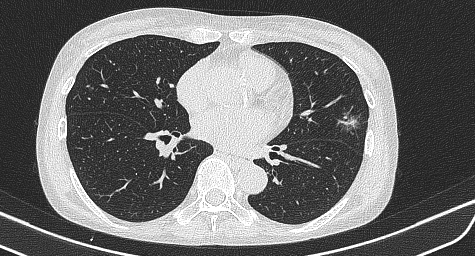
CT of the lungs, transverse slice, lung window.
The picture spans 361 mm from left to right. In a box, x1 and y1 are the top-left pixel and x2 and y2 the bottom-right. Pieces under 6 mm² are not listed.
A nodule is seen in the mid left lung, surrounded by aerated lung; it measures about 21 by 18 mm here. Its bounding box is x1=335 y1=110 x2=361 y2=132. Suspicious for primary lung cancer.